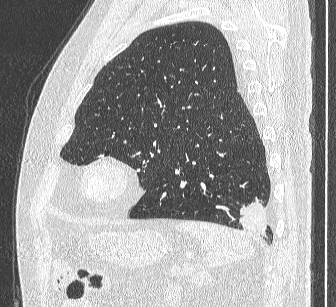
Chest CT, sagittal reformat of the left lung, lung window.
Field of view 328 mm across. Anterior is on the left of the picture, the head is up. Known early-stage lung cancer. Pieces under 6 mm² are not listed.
{"findings": "Solid mass in the lower left lung, toward the back, about 3.7 x 3.0 cm in this plane.", "impression": "This is the known early-stage lung cancer."}